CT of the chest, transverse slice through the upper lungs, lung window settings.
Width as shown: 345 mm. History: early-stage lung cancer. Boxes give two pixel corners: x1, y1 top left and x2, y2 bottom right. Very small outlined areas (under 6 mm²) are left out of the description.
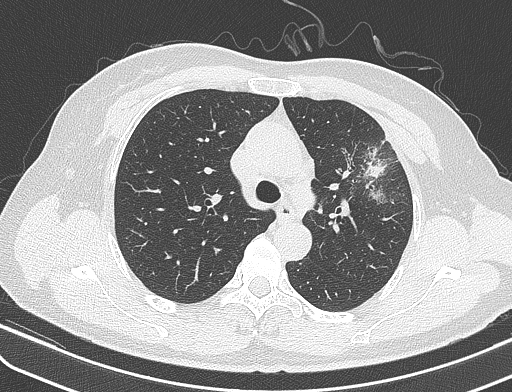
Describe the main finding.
Lesion within the upper left lung, with aerated lung around it, about 26 x 17 mm in this plane. In keeping with the known early-stage lung cancer.
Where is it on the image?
Its bounding box is x1=357 y1=147 x2=384 y2=183.